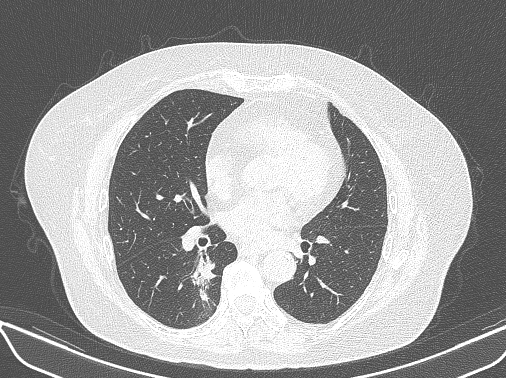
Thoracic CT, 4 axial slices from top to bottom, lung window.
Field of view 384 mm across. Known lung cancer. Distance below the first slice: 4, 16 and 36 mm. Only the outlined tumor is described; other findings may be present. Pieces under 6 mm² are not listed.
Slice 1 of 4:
Solid mass in the mid right lung, toward the back, about 32 by 21 mm in this plane.
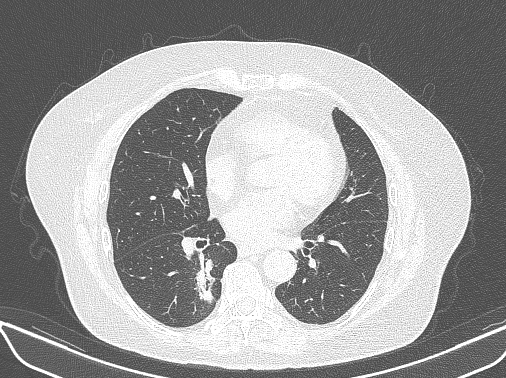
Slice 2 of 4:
It measures about 34 x 17 mm on this slice.
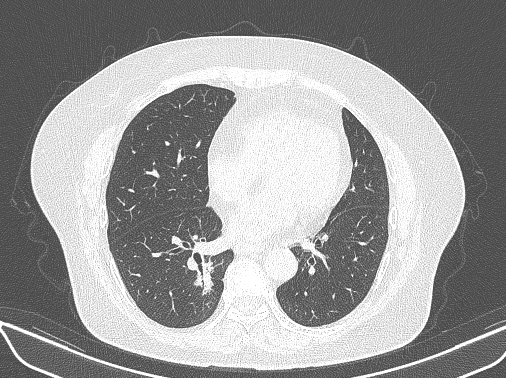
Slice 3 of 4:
Solid lesion in the right lung, posteriorly, about 2.8 x 2.1 cm in this plane.
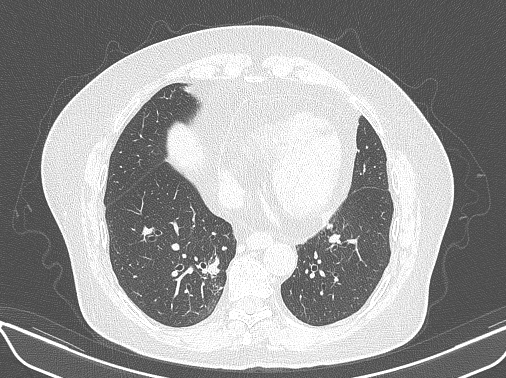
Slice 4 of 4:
There is a lesion in the lower right lung, posteriorly, measuring about 2.1 x 1.6 cm on this slice.
Summary: Solid mass measuring 3.4 x 1.7 cm on its widest slice and 60 mm from top to bottom, volume about 13 mL. This is the known lung cancer.